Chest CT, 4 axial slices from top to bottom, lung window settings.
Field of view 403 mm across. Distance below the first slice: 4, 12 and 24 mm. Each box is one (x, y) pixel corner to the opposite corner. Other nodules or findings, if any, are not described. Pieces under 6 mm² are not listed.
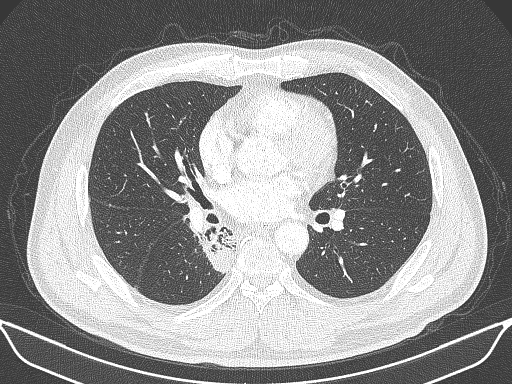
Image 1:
This slice shows a solid mass in the mid right lung, posteriorly, about 38 x 29 mm. Location on the image: (200, 228) to (234, 271).
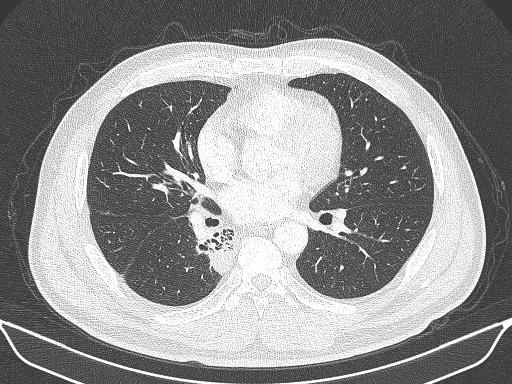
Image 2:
At this level it is about 3.6 x 3.0 cm. Its bounding box is (197, 230) to (233, 274).
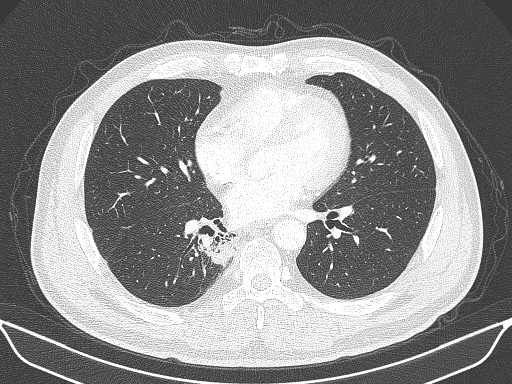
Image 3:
There is a lesion in the right lung, posteriorly, measuring about 28 by 18 mm on this slice. Location on the image: (211, 238) to (237, 269).
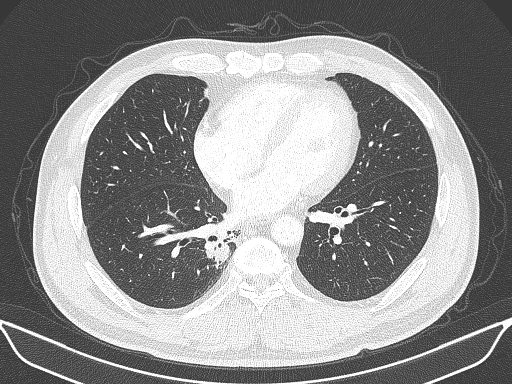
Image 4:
It measures about 14 x 12 mm on this slice. This slice lies near the lower end of the tumor. Position: (215, 246) to (230, 262).
Summary: Solid mass measuring 38 x 29 mm on its widest slice and 35 mm from top to bottom, volume about 13 mL. Suspicious for primary lung cancer.